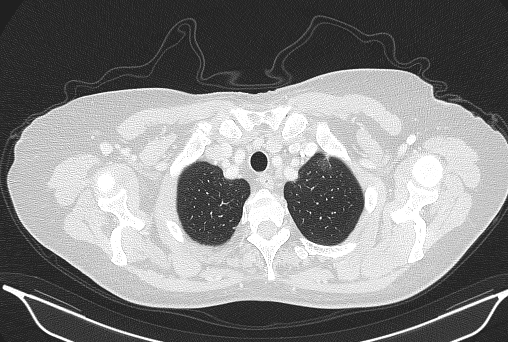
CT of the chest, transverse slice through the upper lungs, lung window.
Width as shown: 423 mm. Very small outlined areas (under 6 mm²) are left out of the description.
Description: Lesion within the upper left lung, with aerated lung around it, about 17 x 14 mm in this plane. This slice lies near the upper end of the tumor.